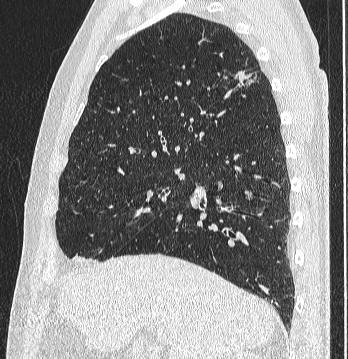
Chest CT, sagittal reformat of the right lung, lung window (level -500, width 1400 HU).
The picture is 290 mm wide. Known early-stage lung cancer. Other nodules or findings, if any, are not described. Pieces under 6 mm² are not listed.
Solid nodule within the upper right lung, with aerated lung around it, posteriorly, about 20 x 16 mm in this plane. In keeping with the known early-stage lung cancer.